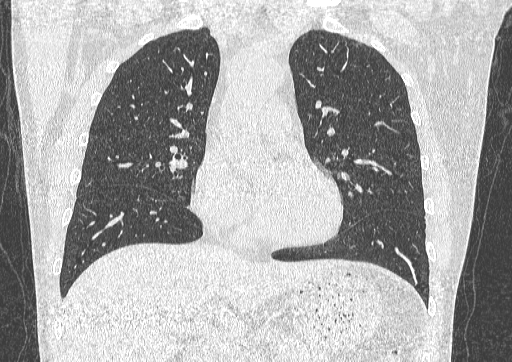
CT of the chest, coronal reformat, lung window.
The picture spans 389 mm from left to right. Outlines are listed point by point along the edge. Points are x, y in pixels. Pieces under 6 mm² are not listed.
Nodule within the upper left lung, about 6 by 4 mm in this plane. Only the margin of the tumor lies in this plane. Outline: 356,43 359,43 359,46 355,48 354,45.